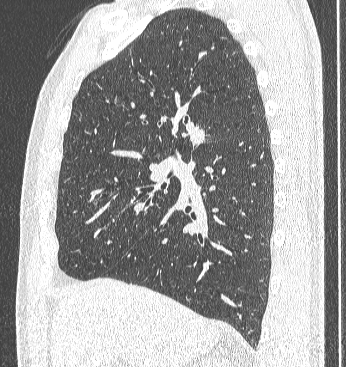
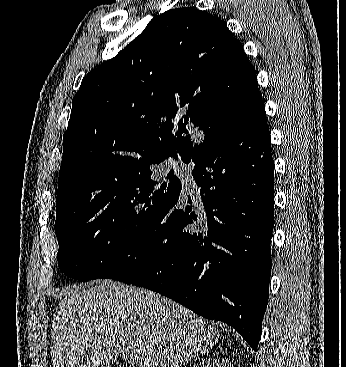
Chest CT, sagittal reconstruction through the right lung, lung window, then mediastinal window.
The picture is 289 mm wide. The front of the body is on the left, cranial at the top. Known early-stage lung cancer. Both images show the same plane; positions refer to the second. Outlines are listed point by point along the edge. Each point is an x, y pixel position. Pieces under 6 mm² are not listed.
Findings: A solid nodule is seen within the mid right lung, with aerated lung around it; it measures about 23 by 20 mm here. It has a median density of about 15 HU. Its outline runs through 191,123 196,124 197,126 198,124 201,123 203,124 203,126 205,128 205,139 202,141 201,145 189,144 188,141 189,134 185,131 185,124.
Conclusion: This is the known early-stage lung cancer.